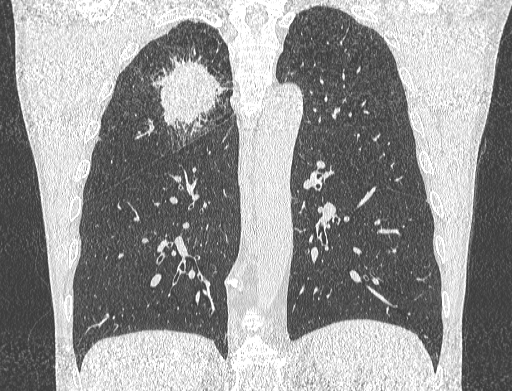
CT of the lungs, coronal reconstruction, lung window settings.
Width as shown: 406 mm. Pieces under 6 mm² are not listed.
Findings: There is a solid mass within the upper right lung, with aerated lung around it, measuring about 5.6 x 5.1 cm on this plane.
Conclusion: Concerning for primary lung cancer.